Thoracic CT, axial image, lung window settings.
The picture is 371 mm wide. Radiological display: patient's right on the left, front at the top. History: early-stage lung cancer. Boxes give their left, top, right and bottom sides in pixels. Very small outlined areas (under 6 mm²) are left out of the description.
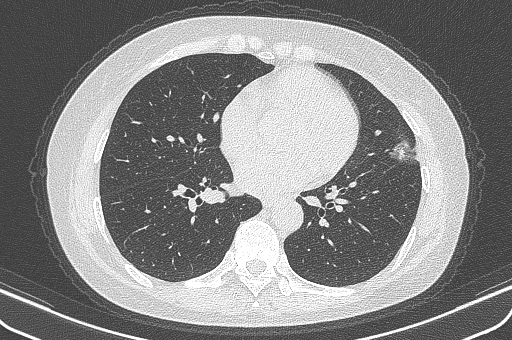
On this image: This slice shows a nodule in the left lung, surrounded by aerated lung, about 2.1 x 1.9 cm. Position: left=390, top=140, right=415, bottom=167.
Conclusion: This is the known early-stage lung cancer.